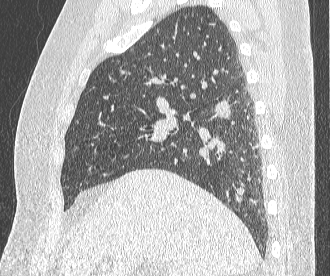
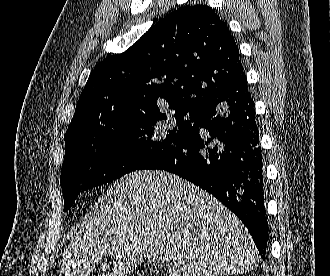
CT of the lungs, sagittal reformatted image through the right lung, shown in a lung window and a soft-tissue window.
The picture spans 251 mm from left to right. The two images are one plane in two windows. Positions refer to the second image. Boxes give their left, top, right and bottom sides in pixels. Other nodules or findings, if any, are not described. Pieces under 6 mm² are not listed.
{"findings": "A solid nodule is seen within the mid right lung, with aerated lung around it, toward the back; it measures about 1.8 x 1.5 cm here.", "position": "left=215, top=99, right=231, bottom=121.", "impression": "Primary lung cancer should be considered."}